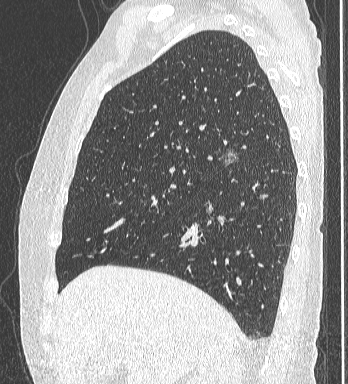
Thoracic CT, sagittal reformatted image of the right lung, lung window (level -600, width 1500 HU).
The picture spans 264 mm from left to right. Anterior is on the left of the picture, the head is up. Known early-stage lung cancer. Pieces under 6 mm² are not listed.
{"findings": "Pure ground-glass nodule in the mid right lung, surrounded by aerated lung, about 16 x 14 mm in this plane.", "impression": "In keeping with the known early-stage lung cancer."}